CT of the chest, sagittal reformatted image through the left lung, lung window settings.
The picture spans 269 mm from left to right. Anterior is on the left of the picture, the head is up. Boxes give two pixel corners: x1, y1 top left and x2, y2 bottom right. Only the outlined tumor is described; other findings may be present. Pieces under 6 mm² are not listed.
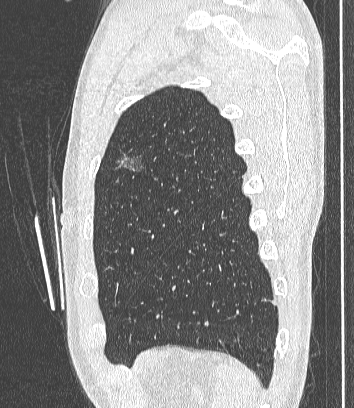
{"findings": "Nodule within the mid left lung, with aerated lung around it, about 2.4 x 1.6 cm in this plane.", "position": "Its bounding box is x1=118 y1=154 x2=145 y2=171.", "impression": "Primary lung cancer should be considered."}